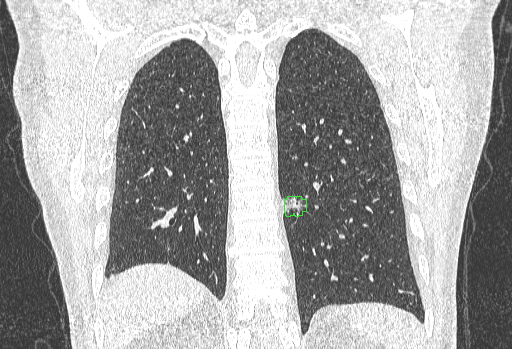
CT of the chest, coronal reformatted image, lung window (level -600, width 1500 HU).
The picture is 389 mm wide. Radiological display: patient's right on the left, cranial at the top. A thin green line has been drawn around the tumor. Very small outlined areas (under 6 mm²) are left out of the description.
Nodule within the lower left lung, about 19 x 17 mm in this plane. Concerning for primary lung cancer.